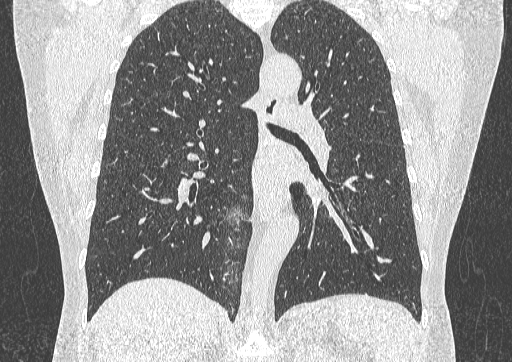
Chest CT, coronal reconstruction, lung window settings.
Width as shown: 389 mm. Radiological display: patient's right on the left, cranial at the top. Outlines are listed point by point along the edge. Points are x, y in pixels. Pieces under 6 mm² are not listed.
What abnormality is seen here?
A nodule is seen in the lower right lung; it measures about 18 x 17 mm here. Suspicious for primary lung cancer.
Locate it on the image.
Its edge follows 234,205 236,207 239,205 241,208 245,208 246,211 249,211 250,217 249,219 244,221 242,225 230,224 230,221 228,219 229,216 228,211.